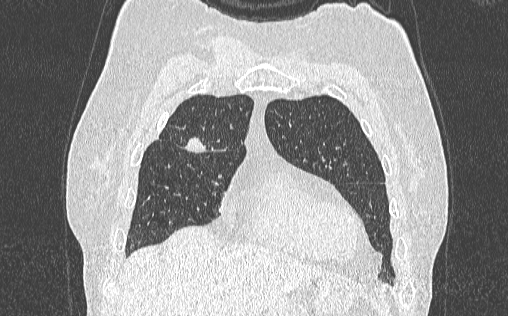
Thoracic CT, coronal reformatted image, lung window (level -600, width 1600 HU).
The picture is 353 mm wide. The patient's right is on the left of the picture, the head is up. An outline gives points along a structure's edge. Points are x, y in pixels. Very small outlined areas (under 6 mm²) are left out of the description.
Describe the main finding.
There is a lesion within the mid right lung, with aerated lung around it, measuring about 21 x 11 mm on this plane. Primary lung cancer should be considered.
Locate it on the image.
Its edge follows 193,137 196,137 204,145 204,150 191,151 186,149 185,147 179,146 177,143 178,140 188,141 191,140.